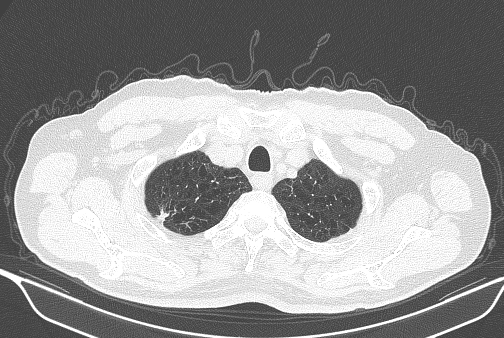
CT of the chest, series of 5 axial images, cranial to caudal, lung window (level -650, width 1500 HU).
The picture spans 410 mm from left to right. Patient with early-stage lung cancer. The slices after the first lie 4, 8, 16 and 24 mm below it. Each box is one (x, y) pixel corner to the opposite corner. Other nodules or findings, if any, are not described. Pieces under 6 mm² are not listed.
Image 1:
This slice shows a nodule in the upper right lung, about 8 x 7 mm. This slice lies near the upper end of the tumor. Its bounding box is (159, 213) to (168, 221).
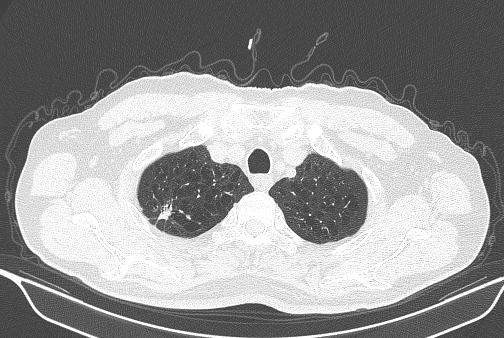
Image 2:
A nodule is seen in the upper right lung, surrounded by aerated lung; it measures about 16 x 10 mm here. Location on the image: (160, 203) to (174, 221).
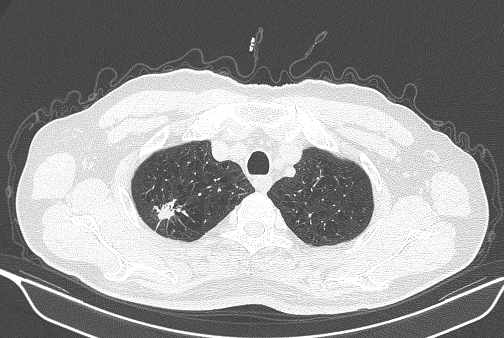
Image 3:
At this level it is about 21 by 15 mm. Location on the image: (158, 200) to (182, 219).
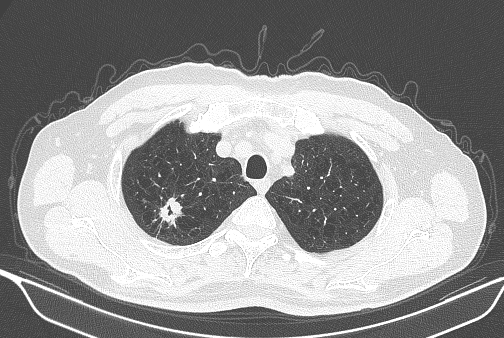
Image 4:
It measures about 2.4 x 2.2 cm on this slice. Location on the image: (159, 197) to (184, 225).
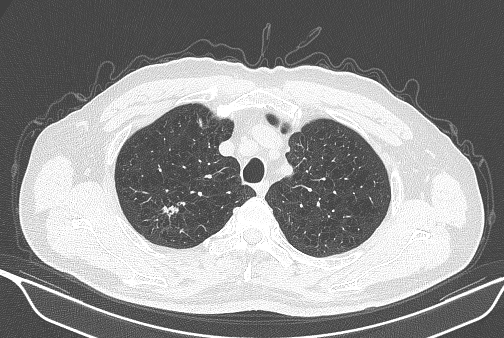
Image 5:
At this level it is about 13 x 11 mm. The tumor is larger on the slices above. It lies within (163, 205) to (178, 218).
IMPRESSION: The solid nodule measures 2.4 x 2.2 cm at its widest and spans 27 mm craniocaudally. In keeping with the known early-stage lung cancer.